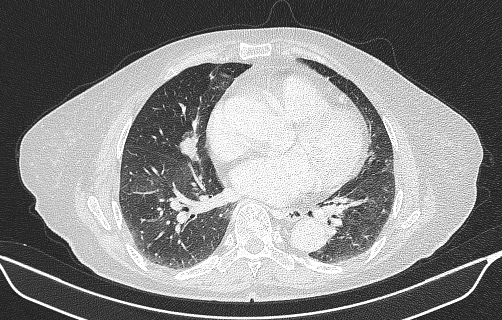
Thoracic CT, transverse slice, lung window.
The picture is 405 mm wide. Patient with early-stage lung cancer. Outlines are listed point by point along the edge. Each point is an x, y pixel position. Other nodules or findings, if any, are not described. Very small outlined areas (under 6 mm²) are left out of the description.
FINDINGS: This slice shows a solid nodule in the lower right lung, surrounded by aerated lung, about 2.6 x 1.7 cm. Its edge follows 187,131 194,134 198,143 196,148 198,152 196,154 198,155 199,158 196,161 191,160 189,157 185,161 183,159 184,156 179,150 180,148 179,142 185,132.
Impression: In keeping with the known early-stage lung cancer.